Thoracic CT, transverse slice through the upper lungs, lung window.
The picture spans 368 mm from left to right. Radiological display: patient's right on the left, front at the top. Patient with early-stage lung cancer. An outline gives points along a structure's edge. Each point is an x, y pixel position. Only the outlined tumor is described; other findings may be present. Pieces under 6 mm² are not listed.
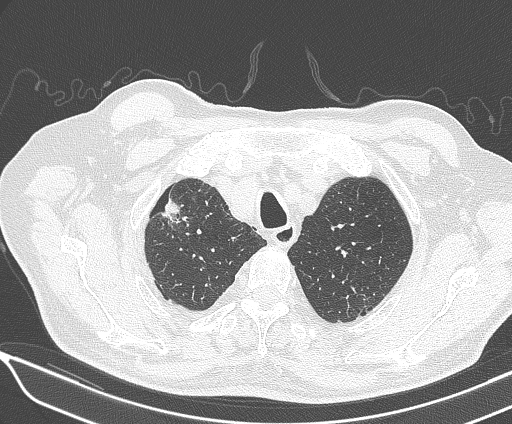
A nodule is seen in the upper right lung, surrounded by aerated lung, toward the front; it measures about 18 x 16 mm here. Its outline runs through 169,200 177,202 183,207 183,210 180,214 183,216 182,220 169,220 164,217 162,214 162,211 166,208 167,202. This is the known early-stage lung cancer.